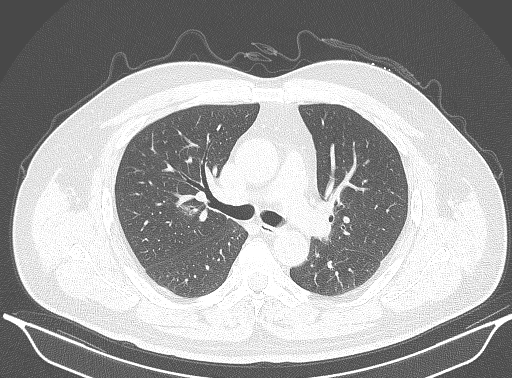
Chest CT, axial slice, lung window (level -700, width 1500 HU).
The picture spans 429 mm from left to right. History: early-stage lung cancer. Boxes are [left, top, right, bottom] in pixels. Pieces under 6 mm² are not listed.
FINDINGS: Nodule in the right lung, surrounded by aerated lung, about 1.6 x 1.1 cm in this plane. Location on the image: [180, 205, 198, 217].
Impression: This is the known early-stage lung cancer.